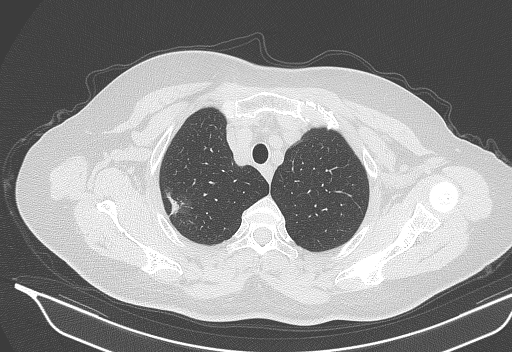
Chest CT, axial slice, lung window.
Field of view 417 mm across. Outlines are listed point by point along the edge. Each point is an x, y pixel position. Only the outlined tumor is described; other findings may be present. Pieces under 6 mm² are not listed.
Findings: Mass in the upper right lung, surrounded by aerated lung, about 36 x 20 mm in this plane. Its edge follows (166, 188) (169, 189) (174, 197) (181, 195) (187, 197) (190, 200) (191, 202) (190, 204) (191, 209) (189, 214) (191, 220) (190, 223) (188, 224) (185, 223) (182, 216) (178, 214) (175, 215) (171, 213) (170, 203) (163, 192) (164, 189).
IMPRESSION: Concerning for primary lung cancer.